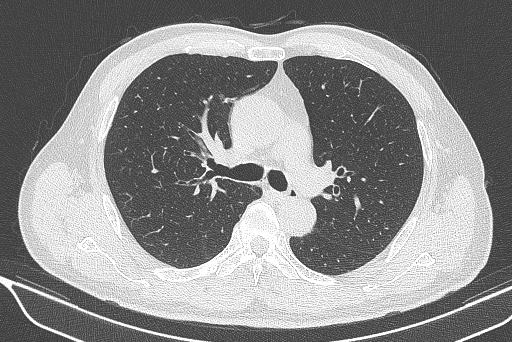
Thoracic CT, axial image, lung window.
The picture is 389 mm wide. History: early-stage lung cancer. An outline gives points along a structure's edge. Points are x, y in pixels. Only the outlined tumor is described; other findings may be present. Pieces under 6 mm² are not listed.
FINDINGS: This slice shows a nodule in the right lung, anteriorly, about 19 by 15 mm. Its outline runs through 220,92 224,96 226,94 231,95 233,93 238,93 240,95 238,98 234,100 232,99 228,103 230,106 226,109 227,111 225,113 222,110 226,107 226,104 224,103 222,107 219,102 222,98 218,95.
IMPRESSION: In keeping with the known early-stage lung cancer.